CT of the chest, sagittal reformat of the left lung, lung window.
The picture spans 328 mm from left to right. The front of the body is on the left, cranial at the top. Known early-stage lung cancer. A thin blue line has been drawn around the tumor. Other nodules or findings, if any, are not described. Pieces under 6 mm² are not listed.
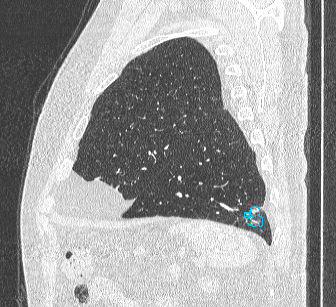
Two separate areas of tumor are outlined on this plane. The tumor lies in the lower left lung, surrounded by aerated lung, toward the back. Part 1 measures about 20 by 14 mm. Part 2 measures about 4 by 4 mm. This plane passes near the tumor's edge.